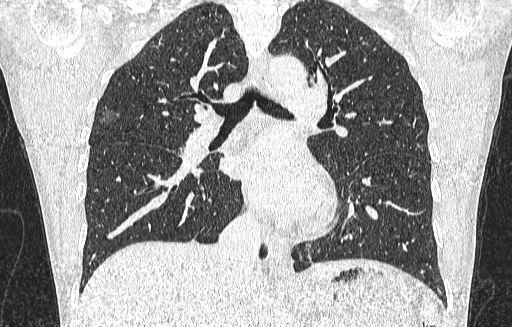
Chest CT, coronal reformat, lung window.
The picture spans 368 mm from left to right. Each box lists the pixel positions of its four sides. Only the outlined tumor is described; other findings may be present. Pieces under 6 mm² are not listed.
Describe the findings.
A nodule is seen in the mid right lung, surrounded by aerated lung; it measures about 1.3 x 1.1 cm here. Primary lung cancer should be considered.
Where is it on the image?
Its bounding box is left=103, top=109, right=117, bottom=123.